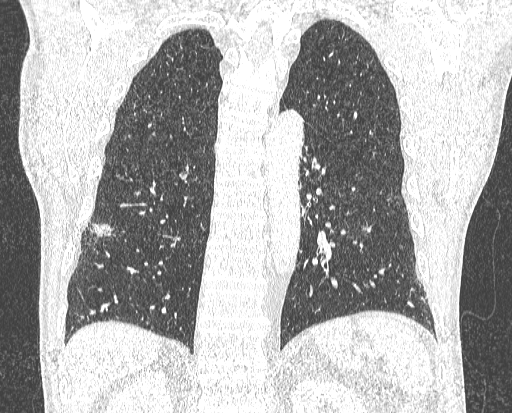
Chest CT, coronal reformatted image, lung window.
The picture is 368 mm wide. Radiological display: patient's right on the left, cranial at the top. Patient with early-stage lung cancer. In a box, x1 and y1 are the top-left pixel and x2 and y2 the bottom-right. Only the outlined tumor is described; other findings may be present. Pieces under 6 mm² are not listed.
- Findings: There is a nodule in the lower right lung, surrounded by aerated lung, measuring about 1.4 x 1.4 cm on this plane.
- Position: x1=94 y1=221 x2=110 y2=238.
- Impression: In keeping with the known early-stage lung cancer.